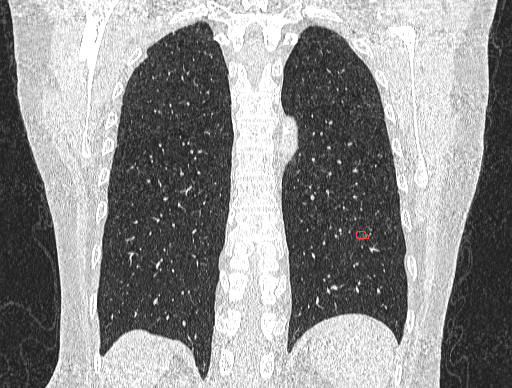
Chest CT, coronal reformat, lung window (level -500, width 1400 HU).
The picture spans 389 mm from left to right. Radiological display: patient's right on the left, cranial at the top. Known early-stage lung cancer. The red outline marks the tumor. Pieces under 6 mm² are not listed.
On this image: A nodule is seen within the lower left lung, with aerated lung around it; it measures about 6 by 6 mm here. This plane passes near the tumor's edge.